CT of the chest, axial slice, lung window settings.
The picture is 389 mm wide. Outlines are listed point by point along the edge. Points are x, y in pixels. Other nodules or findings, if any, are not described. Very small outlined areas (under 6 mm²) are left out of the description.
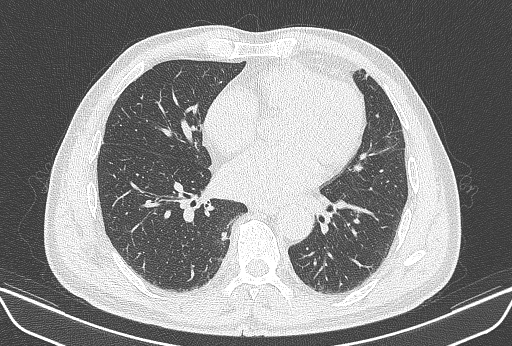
On this image: This slice shows a nodule within the right lung, toward the back, about 16 by 10 mm. Its outline runs through (222, 231) (225, 231) (227, 233) (228, 241) (227, 242) (219, 241) (218, 242) (220, 245) (218, 247) (216, 246) (213, 247) (211, 245) (212, 239) (215, 237) (218, 241).
Summary: Concerning for primary lung cancer.